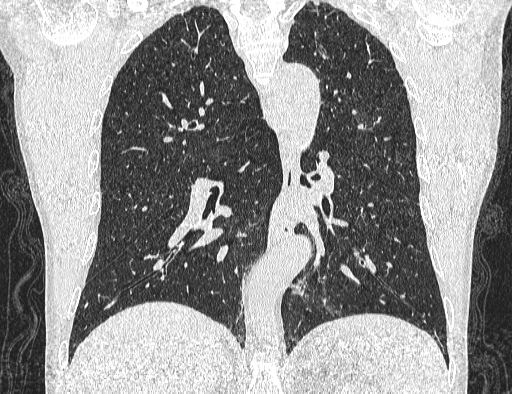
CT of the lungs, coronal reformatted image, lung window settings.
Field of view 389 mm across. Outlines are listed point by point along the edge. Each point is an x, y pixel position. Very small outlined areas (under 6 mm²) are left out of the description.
- Findings: Lesion in the left lung, surrounded by aerated lung, about 1.9 x 1.4 cm in this plane. Only the margin of the tumor lies in this plane.
- Position: 372,112 376,113 374,125 372,126 371,129 367,129 364,132 359,128 358,123 354,123 353,118 355,117 358,120 365,122 369,120 371,124 372,120 370,118 370,113.